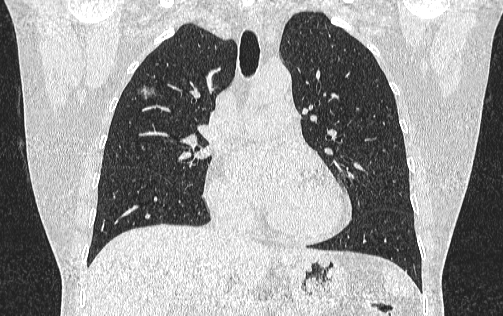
Chest CT, coronal reformat, lung window settings.
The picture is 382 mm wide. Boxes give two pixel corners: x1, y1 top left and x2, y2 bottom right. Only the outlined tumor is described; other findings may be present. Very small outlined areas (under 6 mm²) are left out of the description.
{"findings": "This plane shows a nodule in the right lung, surrounded by aerated lung, about 1.5 x 1.2 cm.", "position": "It lies within x1=138 y1=82 x2=156 y2=96.", "impression": "Concerning for primary lung cancer."}